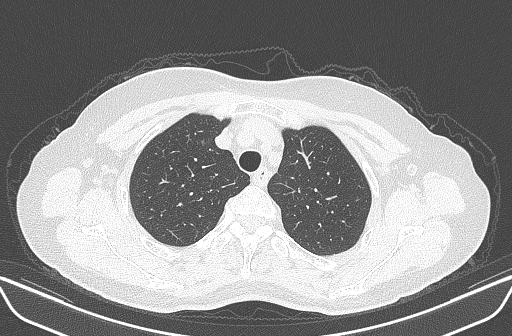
Thoracic CT, axial image through the upper lungs, lung window (level -650, width 1500 HU).
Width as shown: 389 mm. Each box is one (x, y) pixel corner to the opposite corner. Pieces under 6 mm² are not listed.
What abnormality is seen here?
A nodule is seen in the upper right lung, surrounded by aerated lung, toward the front; it measures about 4 x 3 mm here. This slice lies near the upper end of the tumor.
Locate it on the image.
Its bounding box is (202, 141) to (205, 143).